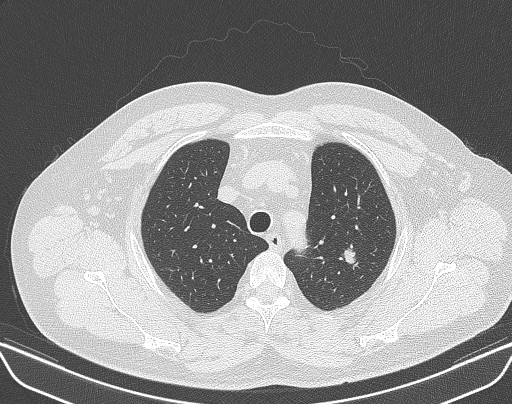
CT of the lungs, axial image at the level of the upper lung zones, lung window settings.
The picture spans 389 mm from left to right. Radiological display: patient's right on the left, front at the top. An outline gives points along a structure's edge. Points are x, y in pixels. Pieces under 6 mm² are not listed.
FINDINGS: A solid nodule is seen within the upper left lung, with aerated lung around it; it measures about 1.2 x 1.0 cm here. Its outline runs through (345, 250) (352, 250) (354, 252) (355, 260) (353, 262) (347, 261) (344, 258).
Impression: Primary lung cancer should be considered.